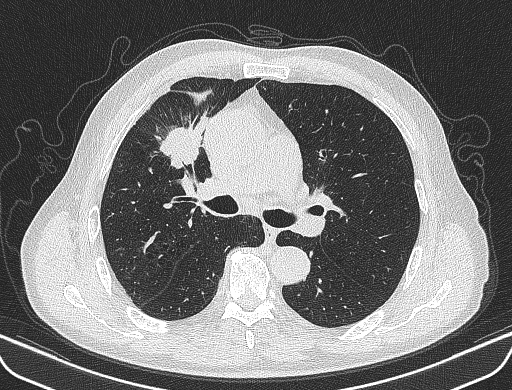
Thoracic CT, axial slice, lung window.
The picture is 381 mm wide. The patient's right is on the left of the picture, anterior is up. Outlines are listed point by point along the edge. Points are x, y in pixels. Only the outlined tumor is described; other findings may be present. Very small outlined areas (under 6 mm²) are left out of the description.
There is a solid mass within the mid right lung, anteriorly, measuring about 3.4 x 3.1 cm on this slice. Outline: 189,126 196,128 199,133 198,141 199,149 198,156 195,159 194,164 190,168 185,169 182,167 173,165 169,159 170,157 163,153 161,146 163,142 166,140 167,133 170,129 177,127 186,128. Primary lung cancer should be considered.